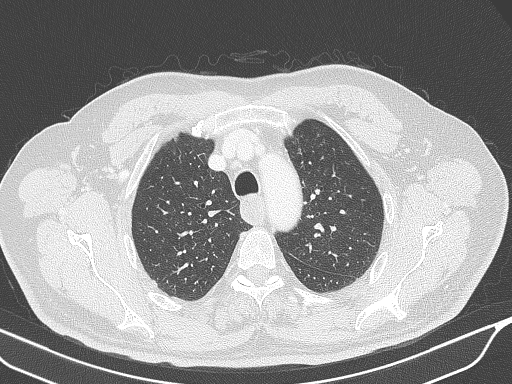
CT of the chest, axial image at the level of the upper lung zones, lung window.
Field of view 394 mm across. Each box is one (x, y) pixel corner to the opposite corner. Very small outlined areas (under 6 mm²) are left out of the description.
There is a nodule in the upper right lung, toward the front, measuring about 4 x 4 mm on this slice. The tumor is larger on the slices below. Position: (174, 140) to (178, 142).